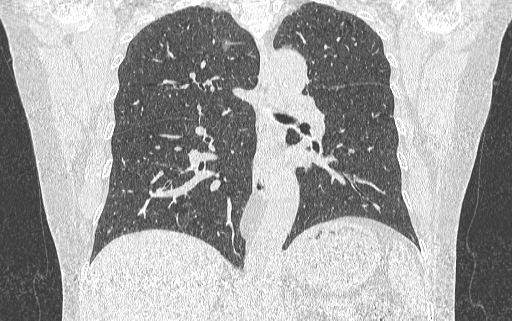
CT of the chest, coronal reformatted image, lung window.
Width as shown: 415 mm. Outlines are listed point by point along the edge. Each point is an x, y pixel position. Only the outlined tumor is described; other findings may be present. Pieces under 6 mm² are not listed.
Nodule within the upper right lung, about 16 x 15 mm in this plane. Outline: 219,33 222,33 223,35 224,33 227,33 229,37 230,45 226,51 224,50 222,51 222,48 220,47 221,43 220,41 213,40 213,37 218,35. Suspicious for primary lung cancer.